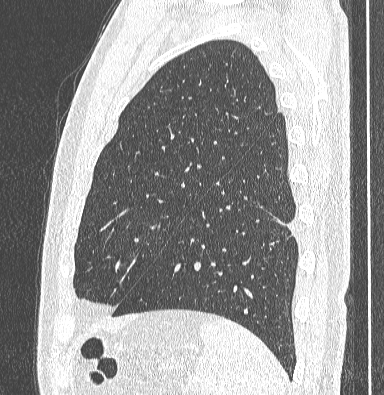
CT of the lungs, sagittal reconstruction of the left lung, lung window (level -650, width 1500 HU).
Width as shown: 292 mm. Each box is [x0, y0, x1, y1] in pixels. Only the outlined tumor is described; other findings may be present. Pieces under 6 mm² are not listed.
- Findings: Two separate areas of tumor are outlined on this plane. The tumor lies in the left lung, surrounded by aerated lung, toward the back. Part 1 measures about 8 x 8 mm. Part 2 measures about 5 by 3 mm. Only the margin of the tumor lies in this plane.
- Position: Part 1. Position: [276, 220, 285, 228]. Part 2. Position: [288, 222, 291, 228].